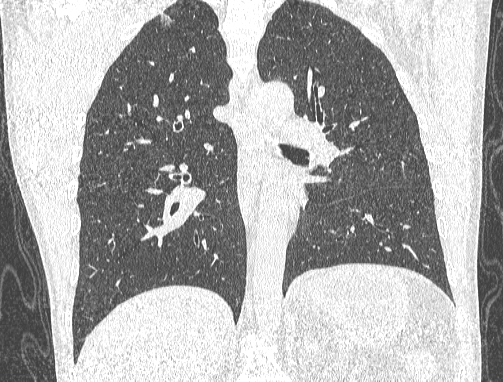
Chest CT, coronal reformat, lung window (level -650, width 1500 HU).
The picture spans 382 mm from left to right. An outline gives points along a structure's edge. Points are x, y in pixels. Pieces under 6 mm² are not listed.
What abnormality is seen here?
There is a nodule in the upper right lung, measuring about 14 by 12 mm on this plane. Concerning for primary lung cancer.
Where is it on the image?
Its outline runs through (161, 12) (171, 13) (172, 17) (171, 27) (162, 27) (161, 22) (158, 20) (158, 17).